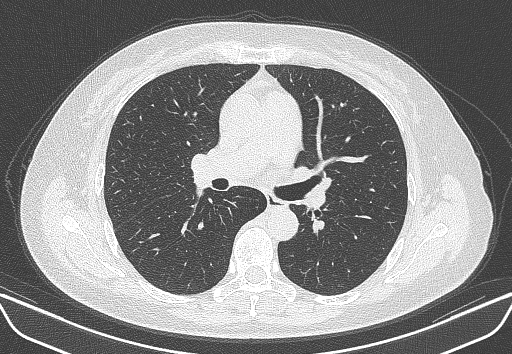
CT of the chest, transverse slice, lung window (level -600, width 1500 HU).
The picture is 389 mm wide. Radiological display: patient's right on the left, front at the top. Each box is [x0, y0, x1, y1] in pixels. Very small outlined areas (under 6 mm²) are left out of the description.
On this image: This slice shows a nodule within the mid left lung, with aerated lung around it, toward the front, about 11 x 8 mm. Position: [333, 101, 346, 110].
Conclusion: Suspicious for primary lung cancer.